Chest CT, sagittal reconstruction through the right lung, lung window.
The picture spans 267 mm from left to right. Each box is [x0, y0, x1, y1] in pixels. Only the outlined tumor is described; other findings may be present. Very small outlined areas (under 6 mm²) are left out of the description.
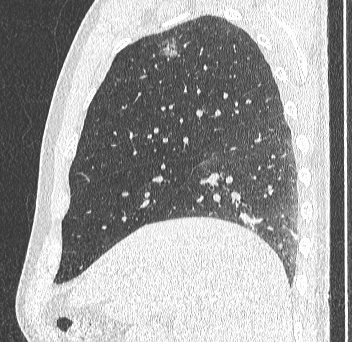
There is a nodule in the upper right lung, surrounded by aerated lung, measuring about 20 by 18 mm on this plane. Position: [158, 39, 178, 61]. Concerning for primary lung cancer.